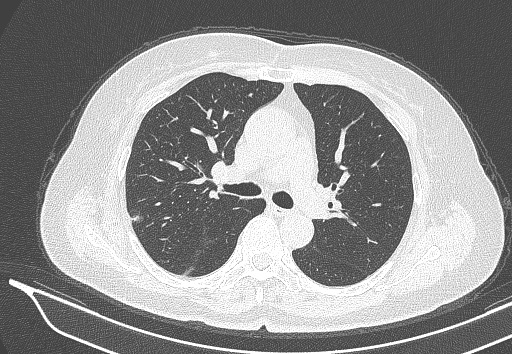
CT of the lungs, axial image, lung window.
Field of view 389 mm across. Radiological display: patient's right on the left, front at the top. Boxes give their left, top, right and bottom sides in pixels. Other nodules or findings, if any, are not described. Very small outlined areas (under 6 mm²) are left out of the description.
FINDINGS: Nodule in the right lung, about 13 by 12 mm in this plane. Position: left=130, top=210, right=145, bottom=224.
Summary: Suspicious for primary lung cancer.